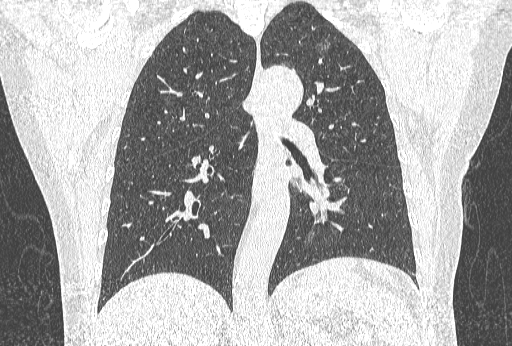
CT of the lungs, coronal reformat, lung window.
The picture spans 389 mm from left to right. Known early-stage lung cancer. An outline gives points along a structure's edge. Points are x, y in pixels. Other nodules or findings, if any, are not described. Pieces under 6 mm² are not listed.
Pure ground-glass nodule within the upper left lung, with aerated lung around it, about 15 by 11 mm in this plane. Outline: 323,37 329,39 330,41 328,49 324,53 317,53 317,42 319,39. In keeping with the known early-stage lung cancer.